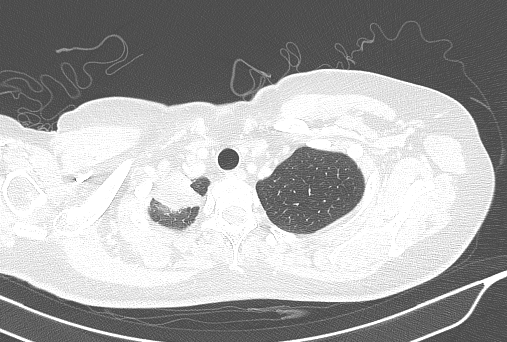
CT of the lungs, 6 axial slices from top to bottom, lung window (level -700, width 1500 HU).
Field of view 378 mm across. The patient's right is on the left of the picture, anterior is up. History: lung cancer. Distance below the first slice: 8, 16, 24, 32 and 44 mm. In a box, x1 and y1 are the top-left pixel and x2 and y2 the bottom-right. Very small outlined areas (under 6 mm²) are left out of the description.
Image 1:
A mass is seen in the upper right lung; it measures about 37 by 28 mm here. Position: x1=152 y1=176 x2=201 y2=212.
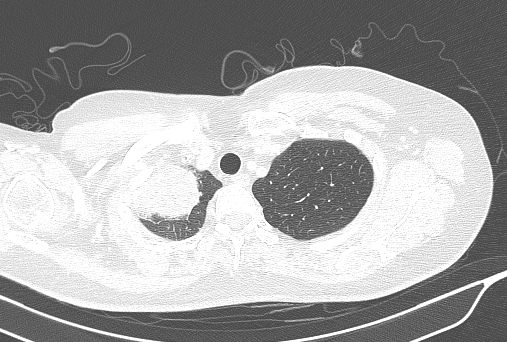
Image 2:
The outlined tumor is cut in two separate parts on this slice. The tumor lies in the upper right lung. Part 1 measures about 48 by 42 mm. Part 2 measures about 8 x 2 mm. Part 1. Location on the image: x1=139 y1=165 x2=202 y2=219. Part 2. Its bounding box is x1=135 y1=203 x2=137 y2=212.
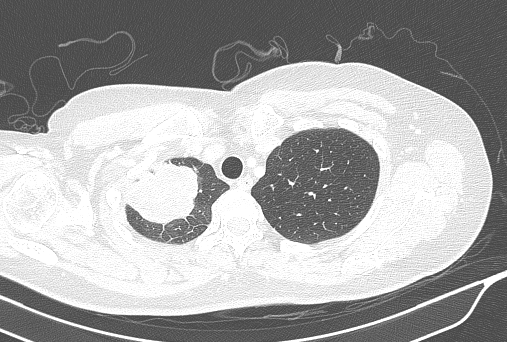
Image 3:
A solid mass is seen within the upper right lung; it measures about 59 x 44 mm here. Position: x1=123 y1=165 x2=199 y2=222.
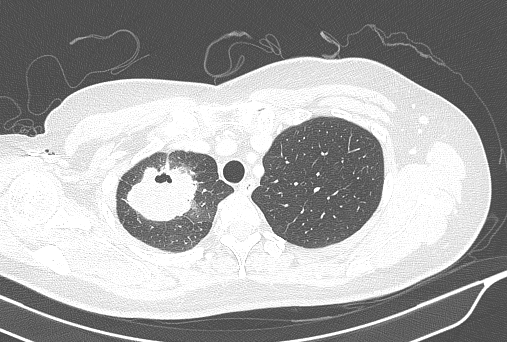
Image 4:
Solid mass in the upper right lung, surrounded by aerated lung, about 55 by 46 mm in this plane. Location on the image: x1=126 y1=163 x2=198 y2=221.
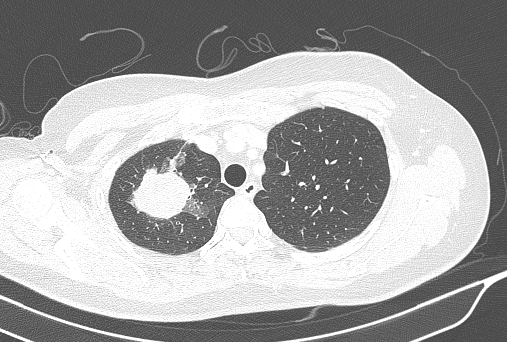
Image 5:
It measures about 47 x 40 mm on this slice. It lies within x1=129 y1=168 x2=191 y2=219.
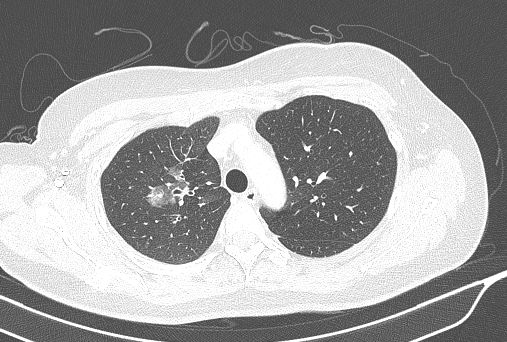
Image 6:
At this level it is about 3.1 x 2.2 cm. The tumor is larger on the slices above. Its bounding box is x1=145 y1=181 x2=184 y2=208.
Impression: Solid mass measuring 59 by 44 mm on its widest slice and 57 mm from top to bottom, volume about 62 mL. This is the known lung cancer.